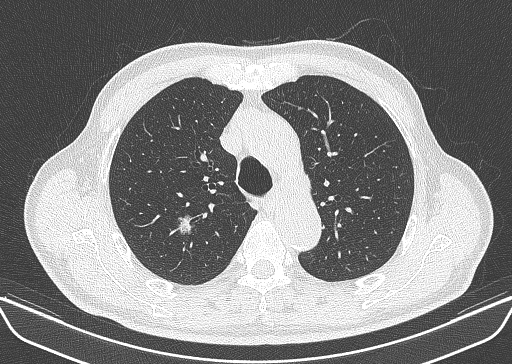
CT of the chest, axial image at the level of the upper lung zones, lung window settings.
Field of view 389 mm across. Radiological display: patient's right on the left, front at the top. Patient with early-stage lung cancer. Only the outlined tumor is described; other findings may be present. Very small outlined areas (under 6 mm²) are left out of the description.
On this image: There is a nodule in the upper right lung, surrounded by aerated lung, posteriorly, measuring about 18 x 13 mm on this slice.
Conclusion: In keeping with the known early-stage lung cancer.